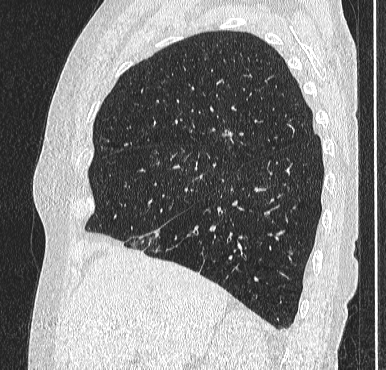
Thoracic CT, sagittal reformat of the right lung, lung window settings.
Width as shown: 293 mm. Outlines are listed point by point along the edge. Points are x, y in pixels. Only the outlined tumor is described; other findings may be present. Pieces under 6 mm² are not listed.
Description: This plane shows a nodule within the mid right lung, with aerated lung around it, about 5 by 5 mm. Only the margin of the tumor lies in this plane. Outline: (223, 130) (226, 130) (227, 132) (226, 135) (223, 135) (222, 133).